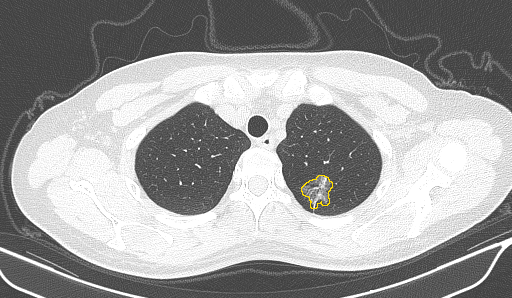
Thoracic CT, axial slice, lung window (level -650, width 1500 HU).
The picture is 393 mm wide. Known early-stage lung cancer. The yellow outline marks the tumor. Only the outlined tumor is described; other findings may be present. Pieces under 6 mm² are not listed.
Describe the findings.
This slice shows a nodule in the upper left lung, toward the back, about 26 by 23 mm. In keeping with the known early-stage lung cancer.